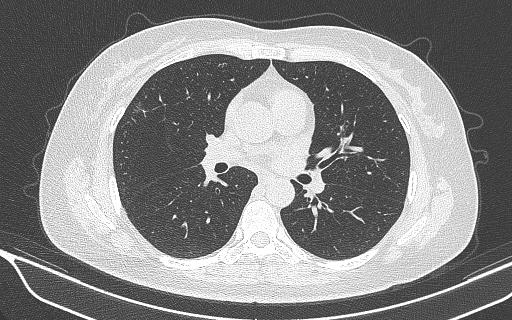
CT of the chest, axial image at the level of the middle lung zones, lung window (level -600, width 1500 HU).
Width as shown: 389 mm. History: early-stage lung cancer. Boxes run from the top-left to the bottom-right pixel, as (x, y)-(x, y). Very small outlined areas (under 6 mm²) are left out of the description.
There is a nodule within the mid right lung, with aerated lung around it, toward the front, measuring about 12 x 11 mm on this slice. Position: (135, 103)-(147, 116). This is the known early-stage lung cancer.